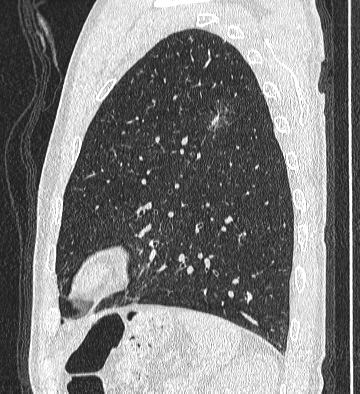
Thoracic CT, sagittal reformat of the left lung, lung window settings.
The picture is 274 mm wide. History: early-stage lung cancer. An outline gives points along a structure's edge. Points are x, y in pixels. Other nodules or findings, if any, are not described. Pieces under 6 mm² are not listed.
Findings: There is a mass within the left lung, with aerated lung around it, measuring about 3.2 x 2.0 cm on this plane. Its outline runs through 227,97 231,99 231,115 232,116 231,127 227,128 224,125 223,128 219,130 218,135 214,136 212,135 212,130 207,129 208,120 210,119 210,113 212,112 212,107 216,104 218,99 220,99 224,103.
Conclusion: In keeping with the known early-stage lung cancer.